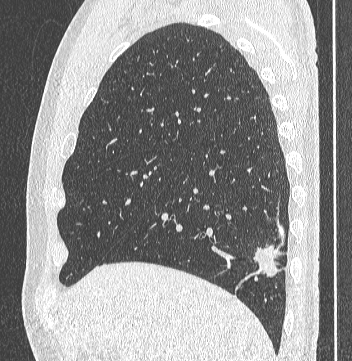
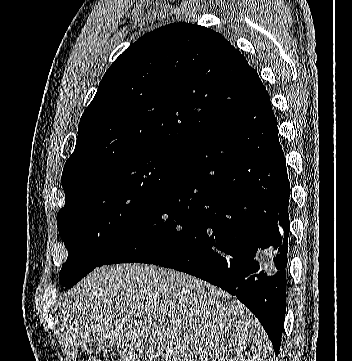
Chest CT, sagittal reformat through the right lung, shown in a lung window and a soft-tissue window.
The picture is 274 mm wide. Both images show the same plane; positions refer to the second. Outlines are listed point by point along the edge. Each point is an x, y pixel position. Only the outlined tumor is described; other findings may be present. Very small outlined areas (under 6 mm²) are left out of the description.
This plane shows a solid nodule within the lower right lung, toward the back, about 23 by 18 mm. It has a median CT number of about 15 HU. Outline: (260, 244) (263, 244) (264, 246) (272, 247) (274, 260) (277, 262) (277, 265) (274, 269) (265, 270) (259, 267) (259, 265) (255, 261) (255, 252). Suspicious for primary lung cancer.